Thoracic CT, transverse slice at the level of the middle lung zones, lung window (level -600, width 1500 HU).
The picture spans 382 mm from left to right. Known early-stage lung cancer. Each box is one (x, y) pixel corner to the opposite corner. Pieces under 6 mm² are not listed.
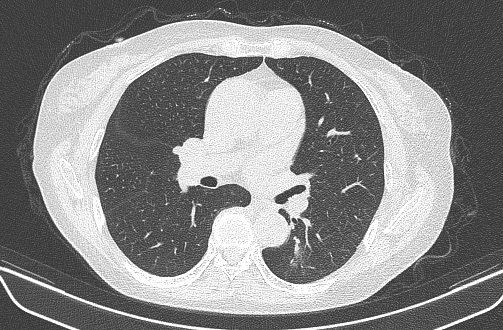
{"findings": "This slice shows a nodule in the mid left lung, surrounded by aerated lung, posteriorly, about 14 by 8 mm.", "position": "It lies within (292, 247) to (301, 264).", "impression": "In keeping with the known early-stage lung cancer."}